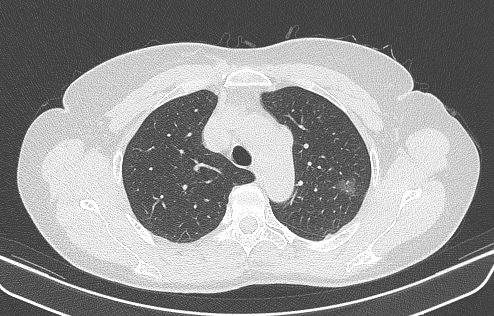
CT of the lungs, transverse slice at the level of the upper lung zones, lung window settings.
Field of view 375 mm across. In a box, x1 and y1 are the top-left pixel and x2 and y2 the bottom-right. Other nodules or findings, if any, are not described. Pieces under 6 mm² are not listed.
- Findings: There is a nodule within the upper left lung, with aerated lung around it, measuring about 17 by 17 mm on this slice.
- Position: x1=337 y1=178 x2=356 y2=196.
- Impression: Suspicious for primary lung cancer.